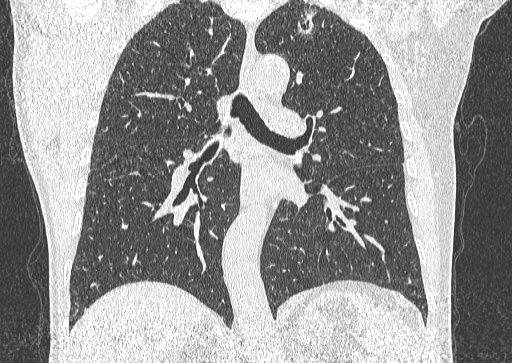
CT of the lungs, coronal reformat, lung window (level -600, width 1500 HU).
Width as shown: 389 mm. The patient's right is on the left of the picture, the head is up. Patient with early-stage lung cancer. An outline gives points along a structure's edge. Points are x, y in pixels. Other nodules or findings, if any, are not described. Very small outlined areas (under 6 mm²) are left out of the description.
A nodule is seen in the upper left lung, surrounded by aerated lung; it measures about 29 by 22 mm here. Outline: 309,4 315,11 320,12 320,15 317,15 315,19 320,22 321,27 317,32 313,33 313,37 308,37 304,41 299,37 297,30 293,31 292,28 297,21 295,14 299,13 299,9 302,9 303,5. This is the known early-stage lung cancer.